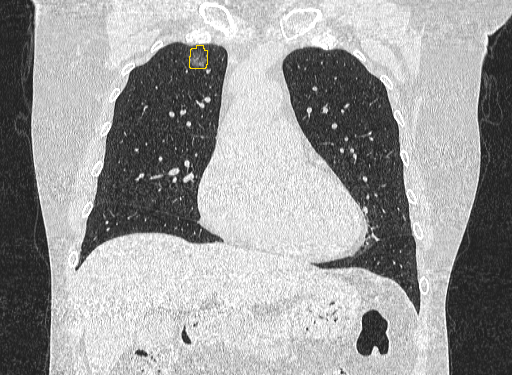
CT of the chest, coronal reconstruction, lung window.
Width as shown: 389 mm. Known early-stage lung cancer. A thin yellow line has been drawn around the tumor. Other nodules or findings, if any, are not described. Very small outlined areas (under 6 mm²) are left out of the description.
FINDINGS: A nodule is seen in the upper right lung; it measures about 19 by 16 mm here.
Summary: This is the known early-stage lung cancer.